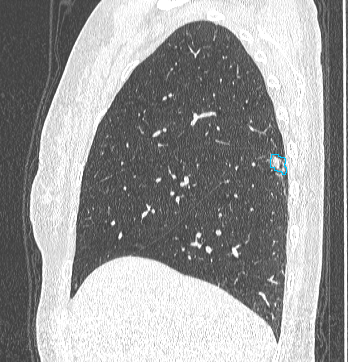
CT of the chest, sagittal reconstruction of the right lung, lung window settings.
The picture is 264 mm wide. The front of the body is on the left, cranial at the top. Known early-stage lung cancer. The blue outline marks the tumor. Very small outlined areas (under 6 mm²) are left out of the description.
Nodule in the mid right lung, posteriorly, about 17 by 12 mm in this plane. This is the known early-stage lung cancer.